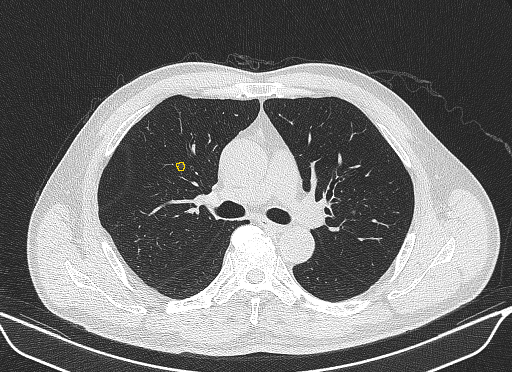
CT of the lungs, transverse slice, lung window settings.
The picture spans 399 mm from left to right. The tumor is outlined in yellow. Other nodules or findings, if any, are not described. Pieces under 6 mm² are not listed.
FINDINGS: This slice shows a nodule within the right lung, with aerated lung around it, about 6 x 6 mm. This slice lies near the lower end of the tumor.